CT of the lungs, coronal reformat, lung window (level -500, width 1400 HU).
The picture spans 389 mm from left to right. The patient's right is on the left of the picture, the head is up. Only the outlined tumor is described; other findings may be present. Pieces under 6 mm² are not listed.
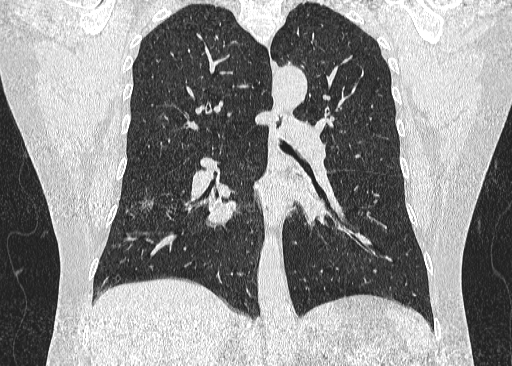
A nodule is seen in the right lung, surrounded by aerated lung; it measures about 2.0 x 1.3 cm here. Concerning for primary lung cancer.